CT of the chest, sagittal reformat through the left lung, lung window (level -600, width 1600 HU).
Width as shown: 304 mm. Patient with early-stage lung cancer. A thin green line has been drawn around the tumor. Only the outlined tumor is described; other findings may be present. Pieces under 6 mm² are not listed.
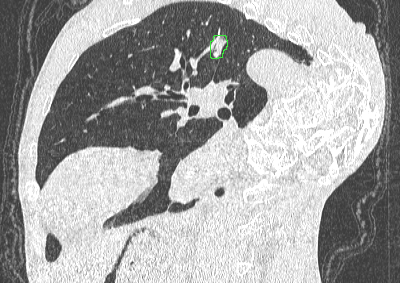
Findings: Nodule in the upper left lung, surrounded by aerated lung, about 19 by 13 mm in this plane.
IMPRESSION: In keeping with the known early-stage lung cancer.